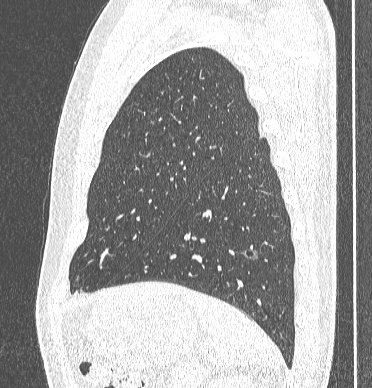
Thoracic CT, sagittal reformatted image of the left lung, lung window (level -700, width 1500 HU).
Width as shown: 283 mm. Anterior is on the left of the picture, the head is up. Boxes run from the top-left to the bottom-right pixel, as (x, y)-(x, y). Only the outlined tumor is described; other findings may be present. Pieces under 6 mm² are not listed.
- Findings: A nodule is seen within the lower left lung, with aerated lung around it, posteriorly; it measures about 14 by 12 mm here.
- Position: (245, 246)-(259, 262).
- Impression: Concerning for primary lung cancer.